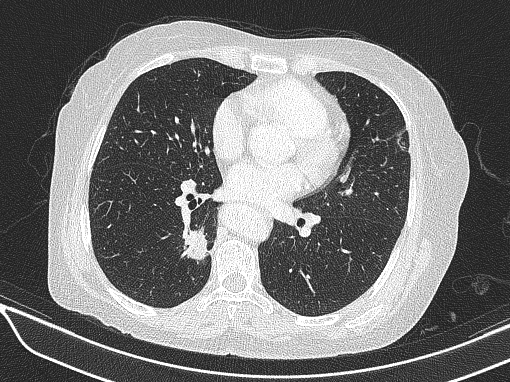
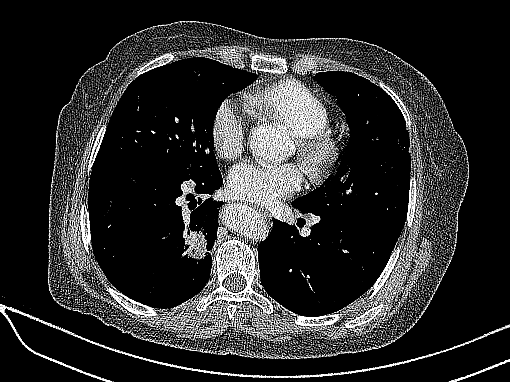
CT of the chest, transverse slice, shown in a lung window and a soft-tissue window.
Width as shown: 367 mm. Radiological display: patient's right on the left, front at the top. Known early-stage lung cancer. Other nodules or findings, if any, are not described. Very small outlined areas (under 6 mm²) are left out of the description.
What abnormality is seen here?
Solid nodule in the mid right lung, posteriorly, about 2.5 x 2.2 cm in this plane. In keeping with the known early-stage lung cancer.
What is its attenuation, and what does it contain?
It has a median CT number of about 60 HU.